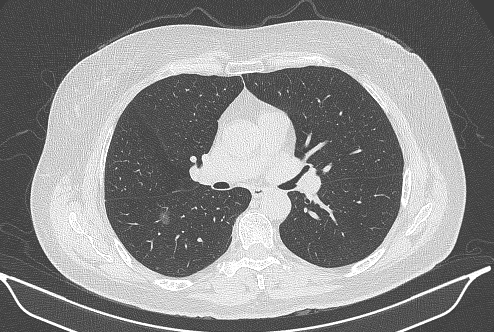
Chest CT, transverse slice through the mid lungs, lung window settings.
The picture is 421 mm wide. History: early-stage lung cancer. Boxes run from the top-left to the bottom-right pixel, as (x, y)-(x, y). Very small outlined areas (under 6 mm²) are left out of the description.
Pure ground-glass nodule in the mid right lung, surrounded by aerated lung, toward the back, about 12 x 9 mm in this plane. Location on the image: (160, 211)-(169, 223). In keeping with the known early-stage lung cancer.